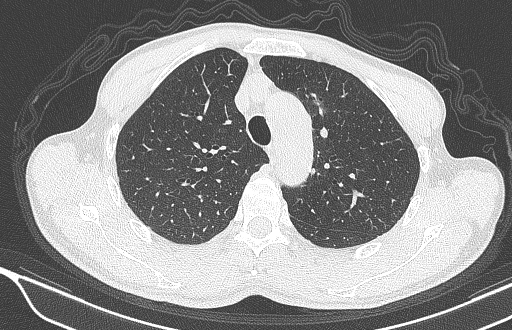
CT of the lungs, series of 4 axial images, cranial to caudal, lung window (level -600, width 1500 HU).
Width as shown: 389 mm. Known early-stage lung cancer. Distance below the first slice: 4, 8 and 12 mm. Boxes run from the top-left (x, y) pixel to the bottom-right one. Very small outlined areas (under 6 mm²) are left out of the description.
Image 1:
There is a nodule within the upper left lung, with aerated lung around it, anteriorly, measuring about 17 by 11 mm on this slice. It lies within (312, 96) to (328, 113).
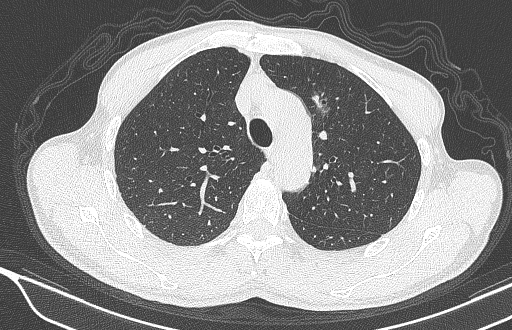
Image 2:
It measures about 21 x 12 mm on this slice. It lies within (312, 91) to (330, 117).
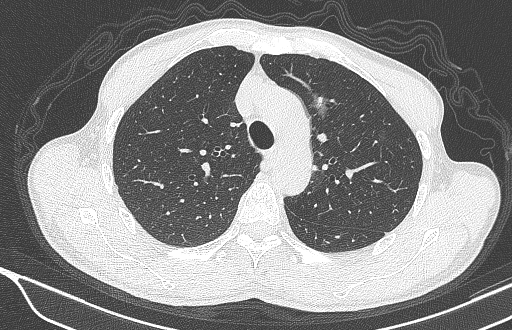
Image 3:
It measures about 17 x 14 mm on this slice. Its bounding box is (312, 95) to (328, 116).
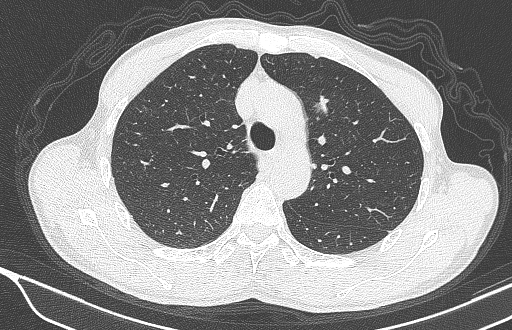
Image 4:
It measures about 15 x 12 mm on this slice. Position: (315, 95) to (328, 114).
Impression: The nodule measures 21 x 12 mm at its widest and spans 22 mm craniocaudally. In keeping with the known early-stage lung cancer.